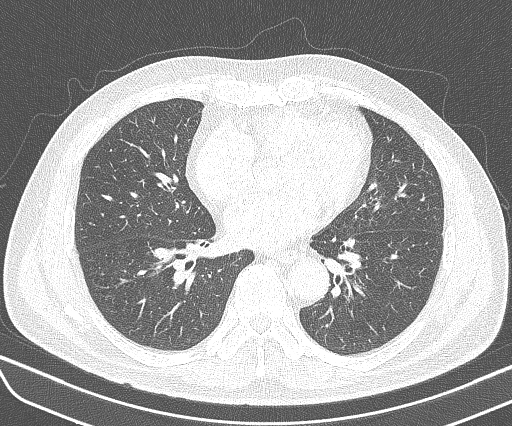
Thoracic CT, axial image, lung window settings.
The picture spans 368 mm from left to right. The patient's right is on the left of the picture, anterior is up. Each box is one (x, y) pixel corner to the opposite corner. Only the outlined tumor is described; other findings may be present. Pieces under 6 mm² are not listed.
The outlined tumor is cut in two separate parts on this slice. The tumor lies within the right lung, with aerated lung around it. Part 1 measures about 5 by 4 mm. Part 2 measures about 4 x 4 mm. This slice lies near the lower end of the tumor. Part 1. It lies within (120, 268) to (124, 273). Part 2. It lies within (116, 283) to (119, 286).